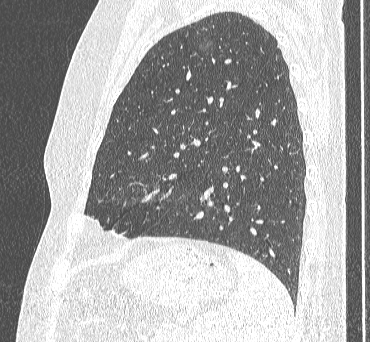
CT of the lungs, sagittal reformatted image of the left lung, lung window (level -700, width 1500 HU).
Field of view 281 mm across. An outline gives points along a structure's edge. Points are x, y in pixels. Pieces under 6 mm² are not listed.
A nodule is seen in the upper left lung, surrounded by aerated lung; it measures about 1.4 x 1.2 cm here. This plane passes near the tumor's edge. Outline: 210,38 212,39 212,42 209,45 210,52 207,55 205,55 206,51 203,50 201,52 199,50 198,43 200,42 202,45 205,41 208,45.